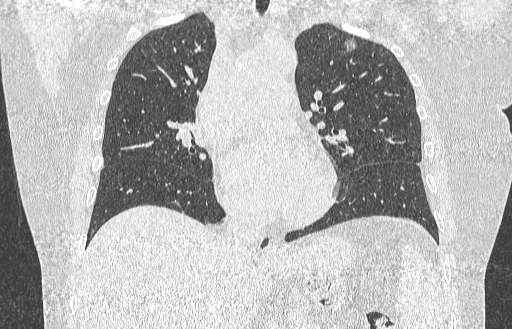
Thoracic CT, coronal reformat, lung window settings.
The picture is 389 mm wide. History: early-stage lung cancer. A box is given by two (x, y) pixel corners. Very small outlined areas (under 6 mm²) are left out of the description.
There is a nodule within the upper left lung, measuring about 14 by 13 mm on this plane. Location on the image: (343, 37)-(360, 53). In keeping with the known early-stage lung cancer.